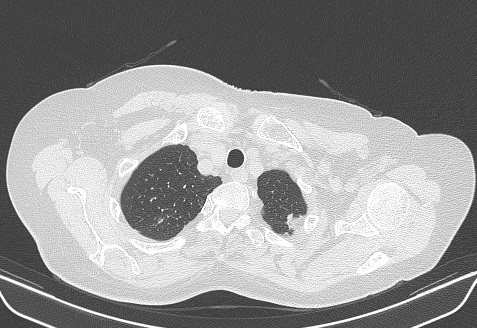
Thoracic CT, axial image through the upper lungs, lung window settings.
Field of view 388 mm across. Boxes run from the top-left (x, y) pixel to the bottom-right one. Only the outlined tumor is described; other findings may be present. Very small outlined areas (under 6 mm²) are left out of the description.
FINDINGS: There is a lesion in the upper right lung, surrounded by aerated lung, measuring about 6 x 5 mm on this slice. The tumor is larger on the slices below. Location on the image: (156, 217) to (161, 223).